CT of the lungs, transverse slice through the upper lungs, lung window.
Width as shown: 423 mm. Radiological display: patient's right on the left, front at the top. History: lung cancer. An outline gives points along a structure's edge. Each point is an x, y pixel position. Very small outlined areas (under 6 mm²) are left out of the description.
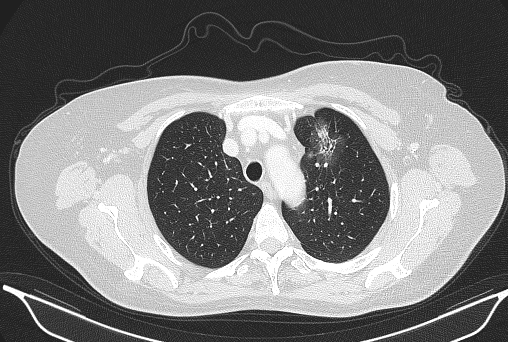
Mass within the upper left lung, with aerated lung around it, anteriorly, about 4.5 x 3.7 cm in this plane. Its edge follows (322, 118) (325, 119) (322, 121) (329, 125) (330, 135) (338, 133) (347, 140) (344, 142) (341, 156) (336, 157) (333, 166) (328, 170) (325, 170) (323, 166) (310, 164) (313, 158) (307, 157) (309, 137) (314, 129) (311, 122). This is the known lung cancer.